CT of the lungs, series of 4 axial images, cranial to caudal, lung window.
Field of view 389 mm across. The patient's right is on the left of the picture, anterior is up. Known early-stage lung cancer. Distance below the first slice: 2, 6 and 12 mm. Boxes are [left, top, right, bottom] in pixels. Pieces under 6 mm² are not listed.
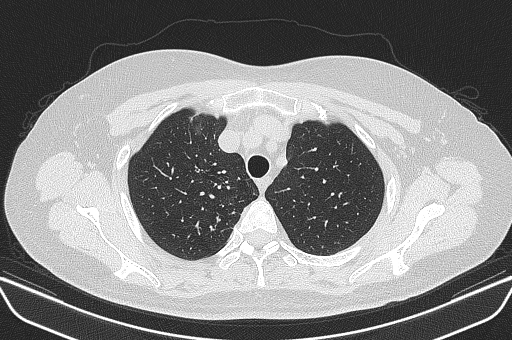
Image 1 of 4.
There is a nodule within the upper right lung, with aerated lung around it, anteriorly, measuring about 1.5 x 1.2 cm on this slice. Location on the image: [190, 117, 204, 132].
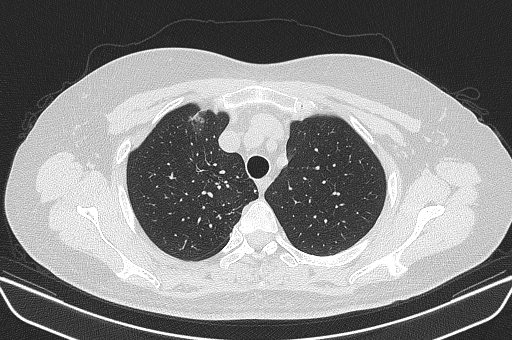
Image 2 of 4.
At this level it is about 1.8 x 1.4 cm. It lies within [190, 111, 206, 132].
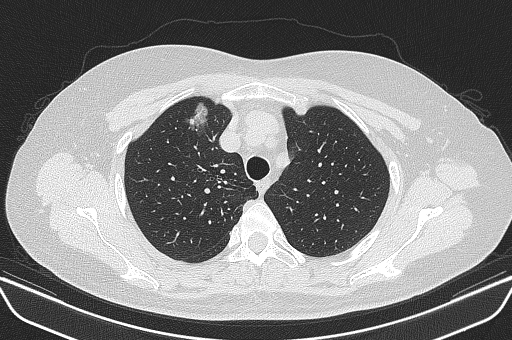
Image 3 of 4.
The nodule measures about 2.2 x 1.9 cm here. Position: [184, 102, 209, 130].
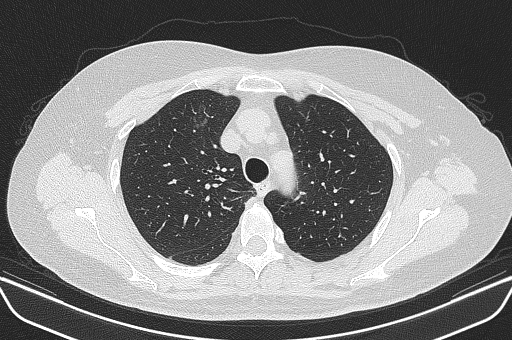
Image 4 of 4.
It measures about 16 by 15 mm on this slice. Position: [187, 110, 207, 129].
Conclusion: The nodule measures 22 by 19 mm at its widest and spans 17 mm craniocaudally. In keeping with the known early-stage lung cancer.